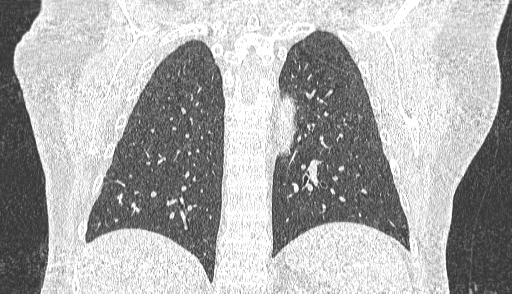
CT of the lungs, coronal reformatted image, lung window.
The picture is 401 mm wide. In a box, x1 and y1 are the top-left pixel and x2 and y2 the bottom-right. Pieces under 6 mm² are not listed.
Description: There is a nodule in the lower right lung, surrounded by aerated lung, measuring about 10 x 6 mm on this plane. This plane passes near the tumor's edge. Position: x1=117 y1=190 x2=125 y2=201.